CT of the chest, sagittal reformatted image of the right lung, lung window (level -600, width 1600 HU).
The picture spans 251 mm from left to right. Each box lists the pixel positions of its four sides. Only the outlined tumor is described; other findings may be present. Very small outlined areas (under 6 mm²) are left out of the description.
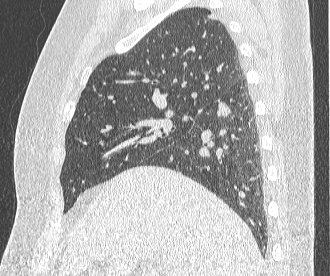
- Findings: This plane shows a solid nodule in the mid right lung, surrounded by aerated lung, toward the back, about 16 x 13 mm.
- Position: left=217, top=99, right=230, bottom=117.
- Impression: Primary lung cancer should be considered.